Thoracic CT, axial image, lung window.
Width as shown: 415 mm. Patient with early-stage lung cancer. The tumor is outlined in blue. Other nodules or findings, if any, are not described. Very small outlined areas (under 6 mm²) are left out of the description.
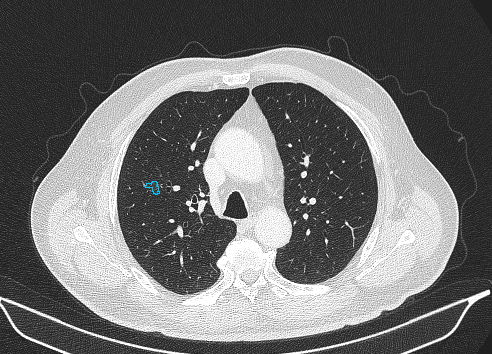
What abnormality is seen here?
Nodule within the right lung, with aerated lung around it, about 12 by 8 mm in this plane. This slice lies near the lower end of the tumor.